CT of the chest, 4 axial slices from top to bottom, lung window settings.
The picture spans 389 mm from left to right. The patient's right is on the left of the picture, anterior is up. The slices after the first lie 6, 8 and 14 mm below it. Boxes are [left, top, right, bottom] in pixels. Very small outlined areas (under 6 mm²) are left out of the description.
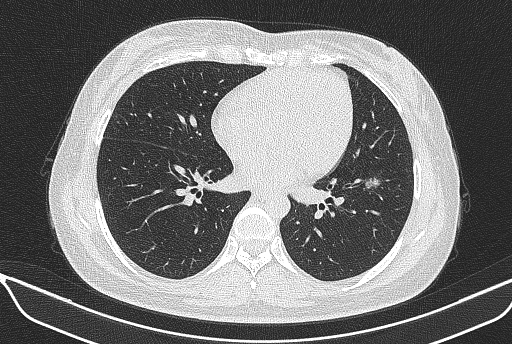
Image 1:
This slice shows a nodule in the mid left lung, surrounded by aerated lung, about 13 x 11 mm. It lies within [365, 177, 380, 189].
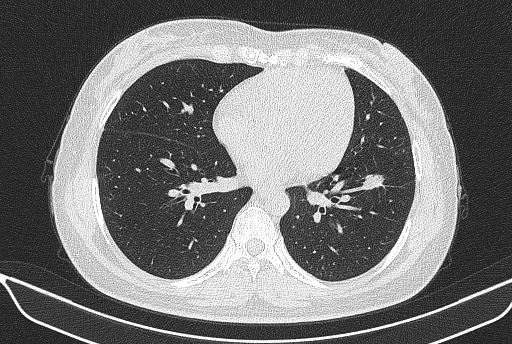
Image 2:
A solid nodule is seen in the left lung, surrounded by aerated lung; it measures about 2.0 x 1.5 cm here.
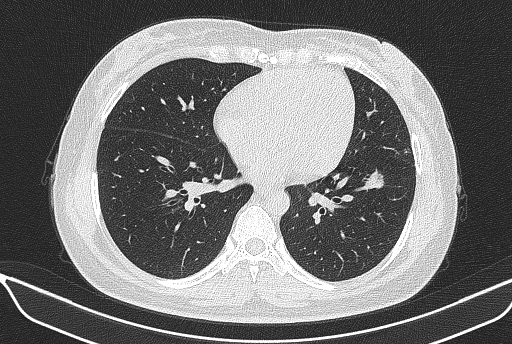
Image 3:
At this level it is about 20 x 15 mm.
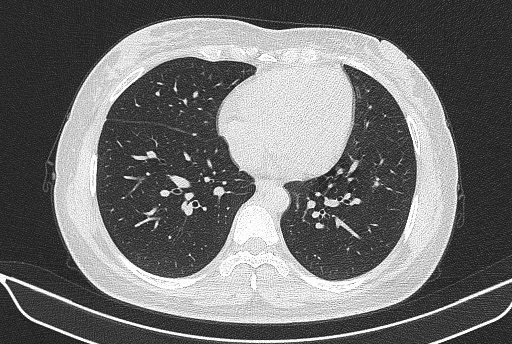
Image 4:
At this level it is about 10 by 9 mm. This slice lies near the lower end of the tumor. Its bounding box is [373, 176, 383, 188].
Conclusion: Solid nodule measuring 2.0 x 1.5 cm on its widest slice and 16 mm from top to bottom, volume about 2 mL. Concerning for primary lung cancer.